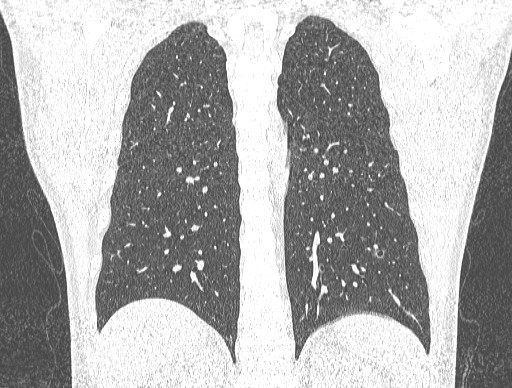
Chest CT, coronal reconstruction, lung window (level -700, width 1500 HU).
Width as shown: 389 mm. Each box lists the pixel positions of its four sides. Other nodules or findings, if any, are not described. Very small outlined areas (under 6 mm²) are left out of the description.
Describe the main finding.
Nodule in the lower left lung, surrounded by aerated lung, about 1.3 x 1.1 cm in this plane. Suspicious for primary lung cancer.
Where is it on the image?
Position: left=372, top=247, right=386, bottom=258.